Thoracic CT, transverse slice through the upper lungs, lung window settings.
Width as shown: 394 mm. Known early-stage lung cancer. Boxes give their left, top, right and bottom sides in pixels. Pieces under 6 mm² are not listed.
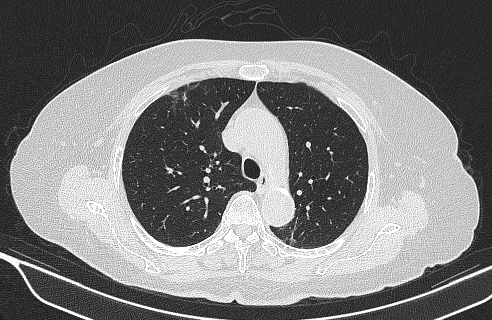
A ground-glass nodule is seen in the upper right lung, surrounded by aerated lung, toward the front; it measures about 18 x 13 mm here. Location on the image: left=171, top=91, right=187, bottom=110. In keeping with the known early-stage lung cancer.